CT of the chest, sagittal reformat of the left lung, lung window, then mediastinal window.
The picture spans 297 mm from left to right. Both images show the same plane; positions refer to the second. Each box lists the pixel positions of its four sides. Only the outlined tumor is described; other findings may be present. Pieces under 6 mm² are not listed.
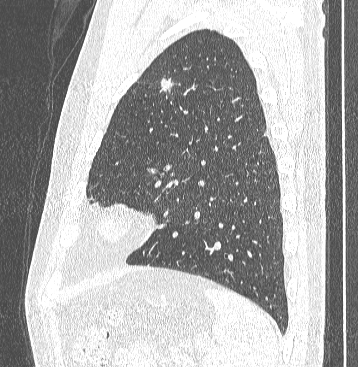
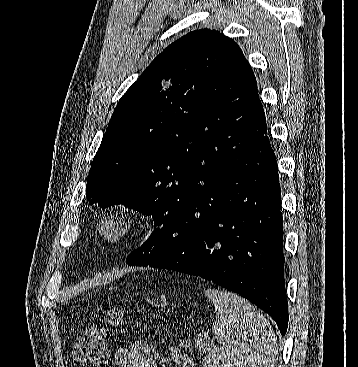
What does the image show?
This plane shows a solid nodule within the upper left lung, with aerated lung around it, about 14 x 11 mm. Primary lung cancer should be considered.
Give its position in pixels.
Its bounding box is left=161, top=78, right=173, bottom=92.